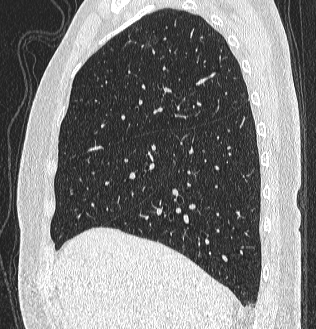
CT of the lungs, sagittal reconstruction through the right lung, lung window settings.
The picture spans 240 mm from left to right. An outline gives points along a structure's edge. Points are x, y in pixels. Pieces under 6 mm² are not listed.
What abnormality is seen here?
This plane shows a nodule in the upper right lung, surrounded by aerated lung, about 10 x 9 mm. Concerning for primary lung cancer.
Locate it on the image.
Its outline runs through (146, 42) (153, 42) (154, 50) (152, 50) (151, 48) (148, 48) (147, 52) (145, 52).